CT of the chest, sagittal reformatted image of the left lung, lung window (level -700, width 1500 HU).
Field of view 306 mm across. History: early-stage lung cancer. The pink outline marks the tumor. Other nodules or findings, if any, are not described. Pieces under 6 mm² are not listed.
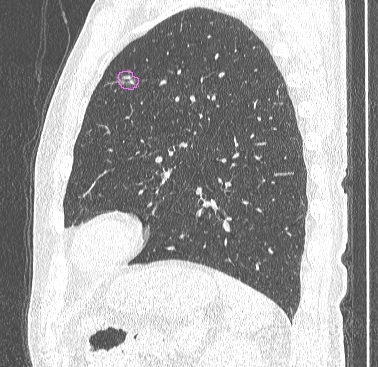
This plane shows a nodule in the upper left lung, surrounded by aerated lung, anteriorly, about 17 by 14 mm. In keeping with the known early-stage lung cancer.